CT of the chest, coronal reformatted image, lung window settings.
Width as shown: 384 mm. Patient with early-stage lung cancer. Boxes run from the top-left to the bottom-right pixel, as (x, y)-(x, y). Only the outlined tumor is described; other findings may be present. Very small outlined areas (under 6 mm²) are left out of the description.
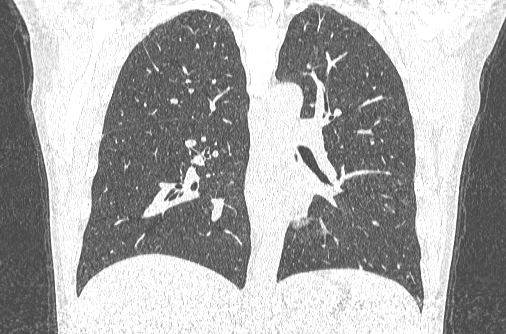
- Findings: Nodule in the upper left lung, surrounded by aerated lung, about 11 by 8 mm in this plane.
- Position: It lies within (313, 45)-(325, 54).
- Impression: In keeping with the known early-stage lung cancer.